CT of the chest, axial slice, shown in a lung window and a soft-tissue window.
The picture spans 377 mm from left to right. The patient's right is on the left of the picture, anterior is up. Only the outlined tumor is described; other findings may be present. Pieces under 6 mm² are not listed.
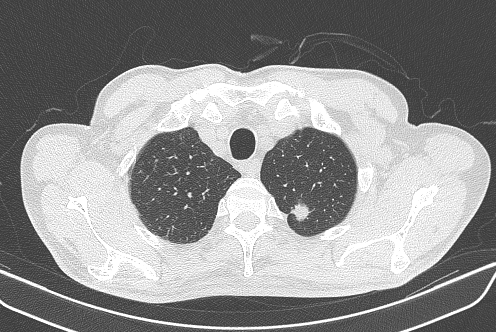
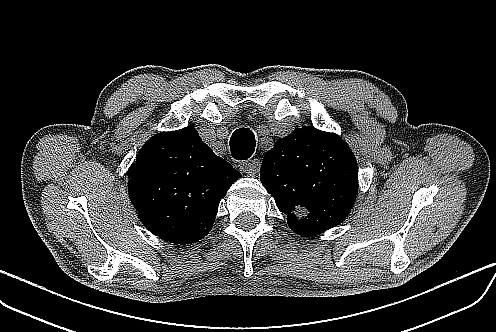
Findings: A solid nodule is seen in the upper left lung, posteriorly; it measures about 1.5 x 1.4 cm here.
Summary: Concerning for primary lung cancer.